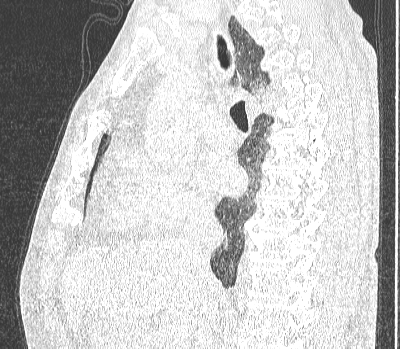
Thoracic CT, sagittal reconstruction of the right lung, lung window settings.
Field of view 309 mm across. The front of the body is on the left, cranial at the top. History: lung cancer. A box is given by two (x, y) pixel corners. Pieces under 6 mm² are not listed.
{"findings": "Two separate areas of tumor are outlined on this plane. The tumor lies in the right lung, posteriorly. Part 1 measures about 7 x 7 mm. Part 2 measures about 7 by 7 mm. This plane passes near the tumor's edge.", "position": "Part 1. Its bounding box is (265, 95)-(272, 103). Part 2. Position: (267, 106)-(274, 114)."}